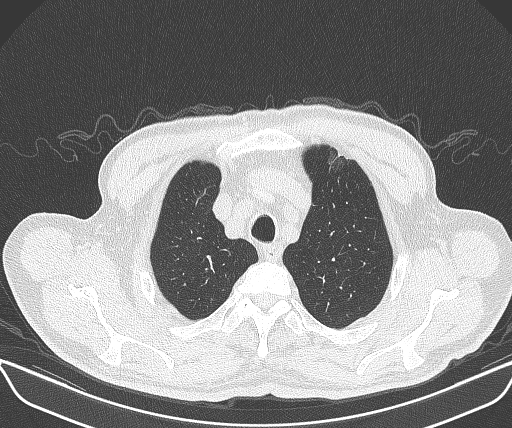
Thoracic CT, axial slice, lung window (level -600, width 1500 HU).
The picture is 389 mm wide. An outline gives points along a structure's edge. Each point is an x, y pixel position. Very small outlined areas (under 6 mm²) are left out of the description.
On this image: There is a lesion in the upper left lung, anteriorly, measuring about 17 by 11 mm on this slice. This slice lies near the upper end of the tumor. Its outline runs through (333, 154) (336, 156) (335, 158) (336, 160) (345, 159) (348, 160) (350, 163) (348, 165) (342, 163) (338, 169) (336, 166) (331, 165) (332, 162) (329, 159).